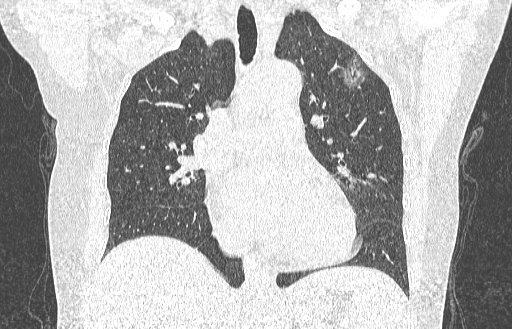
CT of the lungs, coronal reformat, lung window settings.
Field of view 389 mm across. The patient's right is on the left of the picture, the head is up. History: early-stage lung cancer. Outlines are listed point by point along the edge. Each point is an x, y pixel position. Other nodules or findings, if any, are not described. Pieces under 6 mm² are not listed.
There is a nodule within the upper left lung, measuring about 2.9 x 1.8 cm on this plane. Its outline runs through (353, 54) (356, 54) (362, 61) (362, 67) (364, 70) (363, 80) (361, 83) (361, 89) (358, 91) (350, 91) (350, 88) (346, 86) (342, 77) (342, 70) (344, 69) (345, 64) (348, 63) (349, 57) (351, 57). This is the known early-stage lung cancer.